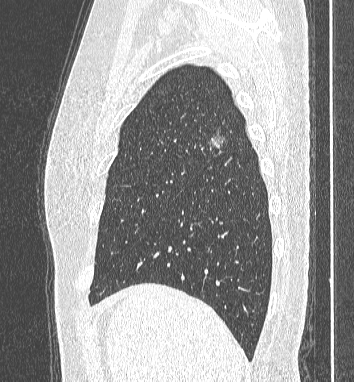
Chest CT, sagittal reformat of the right lung, lung window settings.
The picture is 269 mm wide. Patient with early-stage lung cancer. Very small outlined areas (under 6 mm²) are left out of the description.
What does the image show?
Nodule in the mid right lung, surrounded by aerated lung, about 19 x 16 mm in this plane. This is the known early-stage lung cancer.